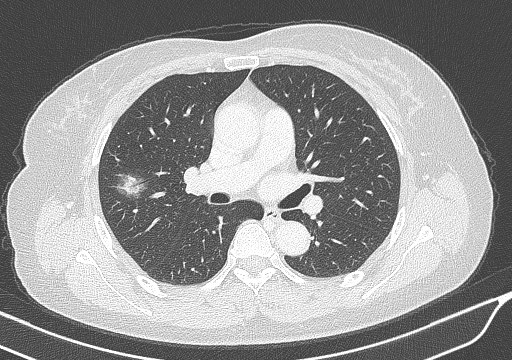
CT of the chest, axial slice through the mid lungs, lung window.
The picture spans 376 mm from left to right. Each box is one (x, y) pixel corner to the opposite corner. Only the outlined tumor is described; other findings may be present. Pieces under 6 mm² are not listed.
Findings: Nodule in the mid right lung, surrounded by aerated lung, about 2.3 x 2.1 cm in this plane. It lies within (117, 173) to (146, 201).
IMPRESSION: Concerning for primary lung cancer.